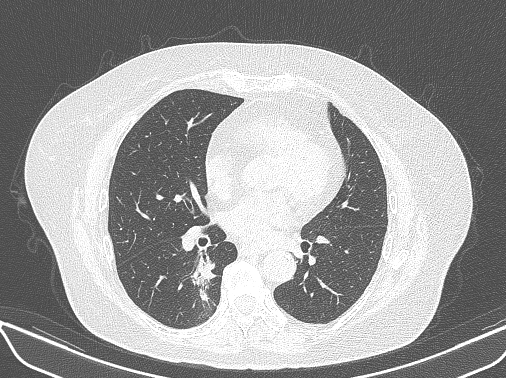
CT of the lungs, axial slice, lung window (level -700, width 1500 HU).
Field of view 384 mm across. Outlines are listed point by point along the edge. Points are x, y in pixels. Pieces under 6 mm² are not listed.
- Findings: There is a solid mass within the mid right lung, toward the back, measuring about 32 by 21 mm on this slice.
- Position: (209, 260) (217, 262) (219, 266) (212, 269) (215, 274) (213, 278) (210, 281) (208, 279) (203, 285) (207, 287) (203, 290) (209, 295) (206, 300) (203, 300) (199, 296) (199, 286) (190, 276) (197, 274) (196, 270) (200, 267) (199, 264) (201, 262) (206, 264).
- Impression: Suspicious for primary lung cancer.